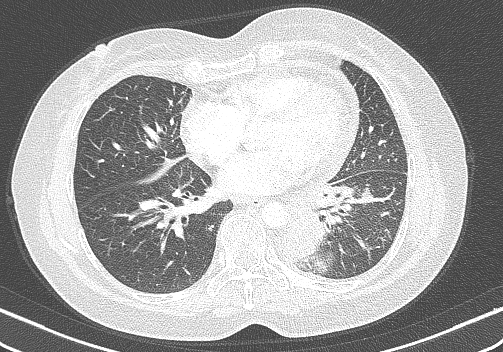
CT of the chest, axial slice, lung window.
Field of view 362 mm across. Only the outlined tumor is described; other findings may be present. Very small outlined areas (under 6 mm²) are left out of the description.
There is a solid mass in the lower left lung, posteriorly, measuring about 4.1 x 3.4 cm on this slice. Primary lung cancer should be considered.